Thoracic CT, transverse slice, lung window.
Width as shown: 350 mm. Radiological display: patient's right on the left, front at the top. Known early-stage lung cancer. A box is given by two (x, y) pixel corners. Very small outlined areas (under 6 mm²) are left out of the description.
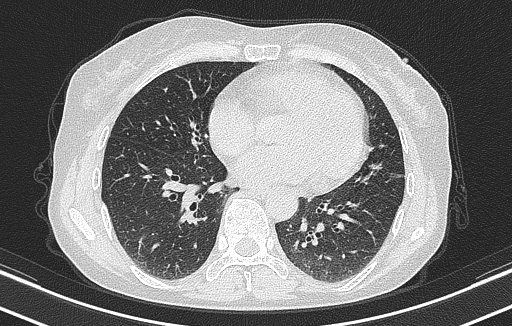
Findings: Nodule in the lower left lung, surrounded by aerated lung, about 9 by 7 mm in this plane. The tumor is larger on the slices above. Its bounding box is (370, 164)-(378, 174).